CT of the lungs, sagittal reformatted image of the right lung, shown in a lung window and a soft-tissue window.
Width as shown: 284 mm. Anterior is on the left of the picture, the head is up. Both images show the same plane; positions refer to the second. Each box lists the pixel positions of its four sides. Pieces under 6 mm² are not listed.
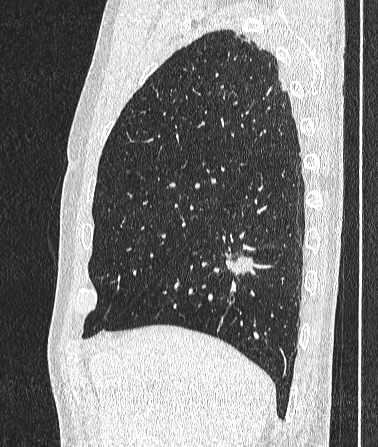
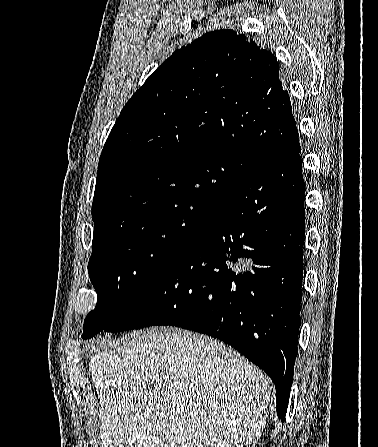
Findings: Solid nodule within the lower right lung, with aerated lung around it, toward the back, about 22 by 18 mm in this plane. It has a median attenuation of about 15 HU. Its bounding box is left=227, top=255, right=253, bottom=274.
Impression: Concerning for primary lung cancer.